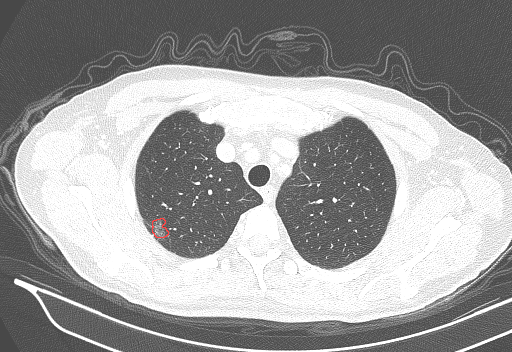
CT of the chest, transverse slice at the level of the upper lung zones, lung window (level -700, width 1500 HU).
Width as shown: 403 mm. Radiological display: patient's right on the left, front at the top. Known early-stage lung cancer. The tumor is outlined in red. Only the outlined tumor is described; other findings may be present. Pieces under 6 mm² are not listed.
Findings: This slice shows a nodule in the upper right lung, surrounded by aerated lung, posteriorly, about 1.5 x 1.3 cm.
Summary: In keeping with the known early-stage lung cancer.